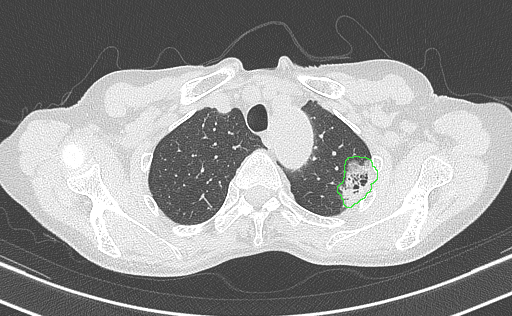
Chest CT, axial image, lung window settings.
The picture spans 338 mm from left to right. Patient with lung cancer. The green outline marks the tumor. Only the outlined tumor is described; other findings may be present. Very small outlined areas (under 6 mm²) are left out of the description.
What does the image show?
This slice shows a solid mass in the upper left lung, about 34 x 23 mm. In keeping with the known lung cancer.